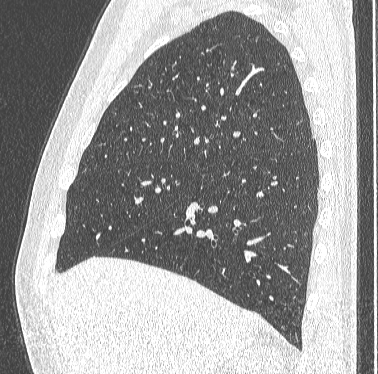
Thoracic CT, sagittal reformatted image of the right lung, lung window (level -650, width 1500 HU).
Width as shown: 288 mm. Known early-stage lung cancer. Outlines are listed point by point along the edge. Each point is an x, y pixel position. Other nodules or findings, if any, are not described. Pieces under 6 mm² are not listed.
On this image: There is a nodule in the upper right lung, surrounded by aerated lung, measuring about 11 by 7 mm on this plane. This plane passes near the tumor's edge. Its outline runs through 234,59 238,60 238,65 233,71 231,71 232,60.